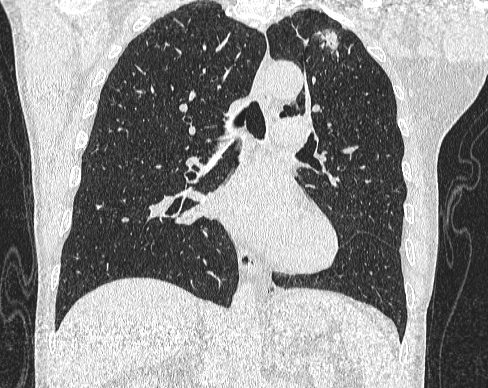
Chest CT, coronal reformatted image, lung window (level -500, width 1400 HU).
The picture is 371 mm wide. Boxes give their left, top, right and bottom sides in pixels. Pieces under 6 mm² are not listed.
FINDINGS: There is a solid nodule in the upper left lung, surrounded by aerated lung, measuring about 1.8 x 1.6 cm on this plane. Its bounding box is left=320, top=30, right=338, bottom=49.
Conclusion: Primary lung cancer should be considered.